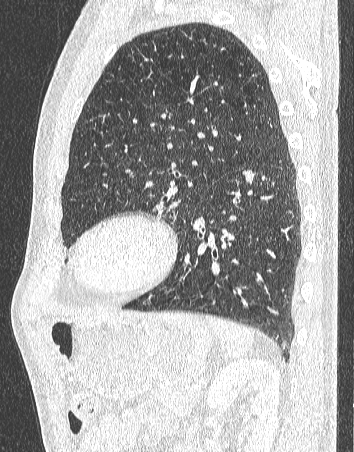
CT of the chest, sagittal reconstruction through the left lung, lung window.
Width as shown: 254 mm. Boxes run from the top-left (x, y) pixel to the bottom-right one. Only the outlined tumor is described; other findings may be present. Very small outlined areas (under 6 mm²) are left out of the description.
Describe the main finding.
Nodule within the mid left lung, with aerated lung around it, posteriorly, about 14 by 11 mm in this plane. Primary lung cancer should be considered.
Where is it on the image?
Location on the image: (243, 167) to (255, 183).